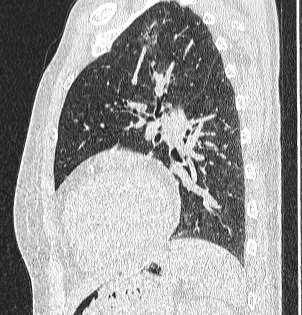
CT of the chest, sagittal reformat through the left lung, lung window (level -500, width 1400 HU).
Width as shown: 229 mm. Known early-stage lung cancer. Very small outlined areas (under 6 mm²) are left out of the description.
- Findings: This plane shows a nodule in the upper left lung, surrounded by aerated lung, about 28 x 19 mm.
- Impression: This is the known early-stage lung cancer.